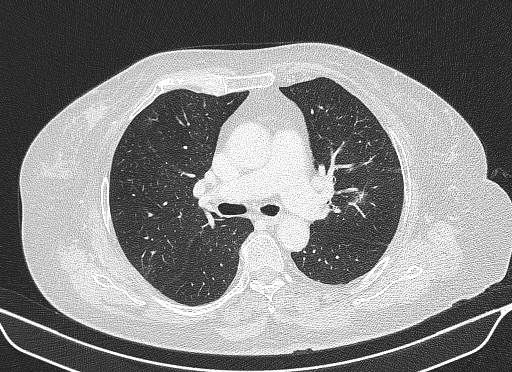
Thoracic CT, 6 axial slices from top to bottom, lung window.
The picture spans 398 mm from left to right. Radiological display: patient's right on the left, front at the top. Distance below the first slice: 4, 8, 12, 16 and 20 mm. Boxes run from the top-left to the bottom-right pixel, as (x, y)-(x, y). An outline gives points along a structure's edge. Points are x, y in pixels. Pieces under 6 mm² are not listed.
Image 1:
A nodule is seen in the left lung, surrounded by aerated lung; it measures about 18 x 11 mm here. This slice lies near the upper end of the tumor.
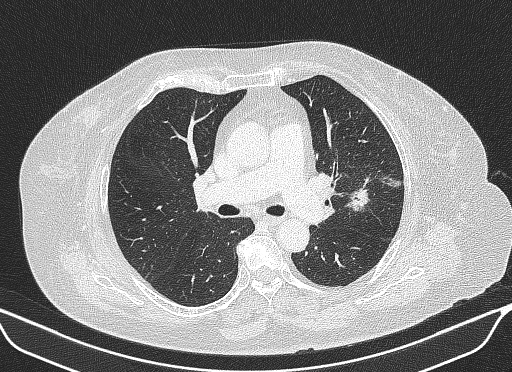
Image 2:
At this level it is about 21 x 16 mm.
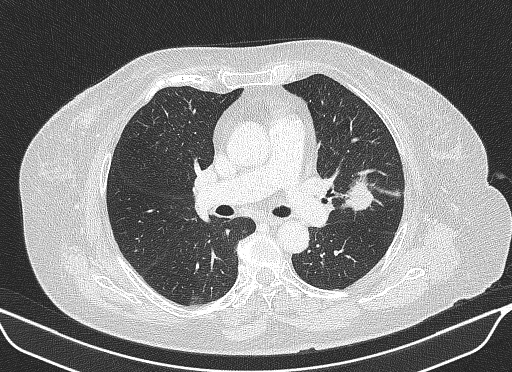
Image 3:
There is a solid nodule within the mid left lung, with aerated lung around it, measuring about 29 by 21 mm on this slice.
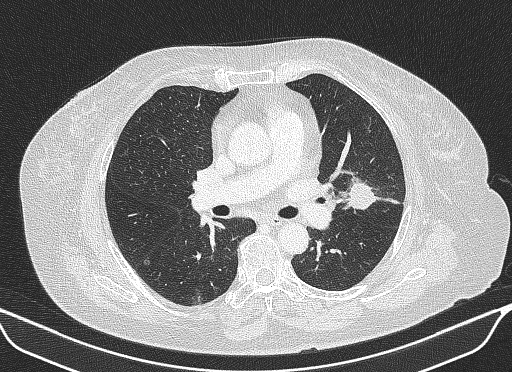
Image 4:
At this level it is about 28 x 26 mm.
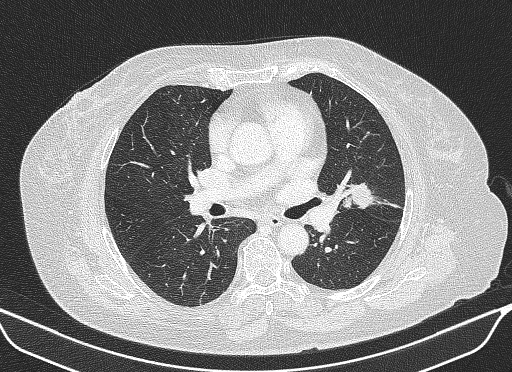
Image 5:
There is a solid nodule in the mid left lung, measuring about 32 by 23 mm on this slice.
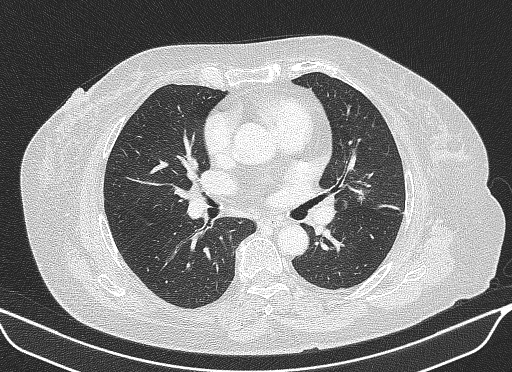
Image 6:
Two separate areas of tumor are outlined on this slice. The tumor lies in the mid left lung, surrounded by aerated lung. Part 1 measures about 17 by 15 mm. Part 2 measures about 6 x 6 mm. This slice lies near the lower end of the tumor. Part 1. Outline: (363, 184) (367, 188) (366, 190) (367, 193) (365, 195) (363, 194) (362, 196) (364, 198) (368, 197) (370, 200) (368, 202) (365, 201) (363, 203) (360, 203) (357, 198) (357, 194) (354, 193) (352, 190) (354, 188) (357, 190) (360, 189). Part 2. It lies within (343, 202)-(348, 208).
IMPRESSION: Solid nodule measuring 2.8 x 2.6 cm on its widest slice and 27 mm from top to bottom, volume about 7 mL. Concerning for primary lung cancer.